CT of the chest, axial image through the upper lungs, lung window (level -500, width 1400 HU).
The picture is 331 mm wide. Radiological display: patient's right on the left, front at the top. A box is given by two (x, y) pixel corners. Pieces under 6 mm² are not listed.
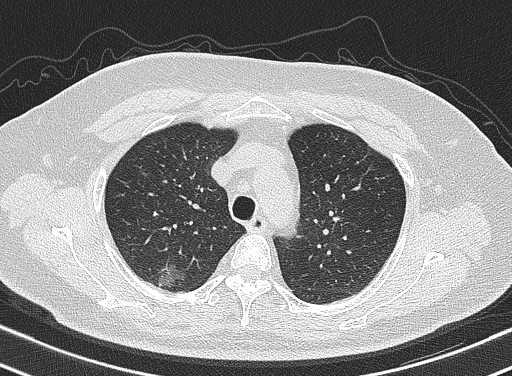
Description: Nodule within the upper right lung, posteriorly, about 20 x 18 mm in this plane. It lies within (158, 262)-(186, 288).
Summary: Primary lung cancer should be considered.